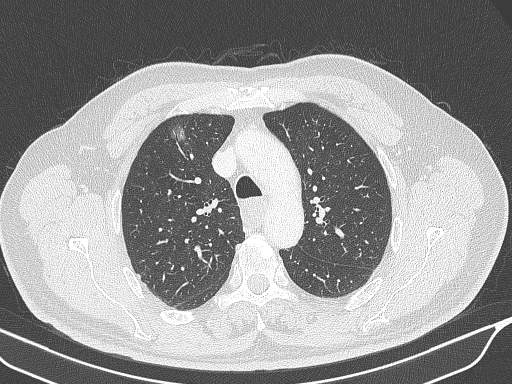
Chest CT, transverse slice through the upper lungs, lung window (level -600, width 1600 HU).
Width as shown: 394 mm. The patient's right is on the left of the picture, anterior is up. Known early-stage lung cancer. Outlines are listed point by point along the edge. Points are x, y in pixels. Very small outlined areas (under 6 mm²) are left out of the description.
This slice shows a nodule within the upper right lung, with aerated lung around it, toward the front, about 15 x 12 mm. Its edge follows 176,125 183,128 185,131 184,135 185,139 180,143 175,139 173,139 171,135 172,129. In keeping with the known early-stage lung cancer.